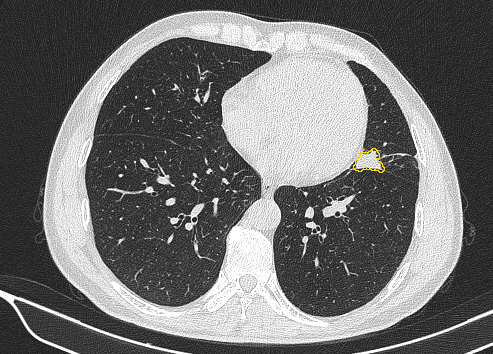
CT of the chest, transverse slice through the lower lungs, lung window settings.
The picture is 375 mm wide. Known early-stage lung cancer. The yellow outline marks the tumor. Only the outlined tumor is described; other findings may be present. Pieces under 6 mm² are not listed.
There is a solid nodule in the lower left lung, measuring about 23 by 18 mm on this slice. This is the known early-stage lung cancer.